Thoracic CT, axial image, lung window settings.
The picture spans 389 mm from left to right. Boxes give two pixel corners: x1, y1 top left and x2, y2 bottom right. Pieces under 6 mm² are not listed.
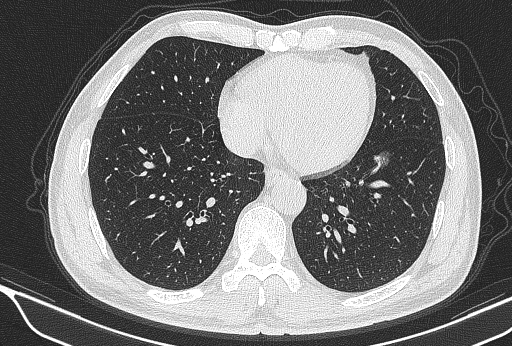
Findings: There is a nodule in the lower left lung, surrounded by aerated lung, measuring about 13 x 12 mm on this slice. Position: x1=374 y1=151 x2=389 y2=167.
IMPRESSION: Primary lung cancer should be considered.